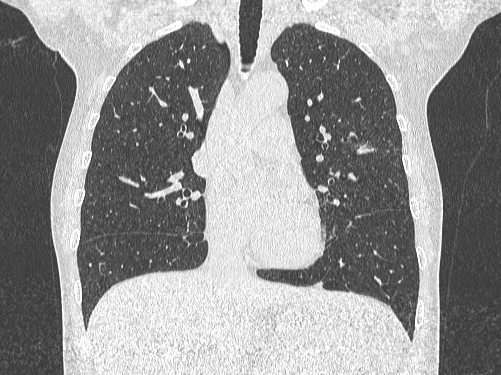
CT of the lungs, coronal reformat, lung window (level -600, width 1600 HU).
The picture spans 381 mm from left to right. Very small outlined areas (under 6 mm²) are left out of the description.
FINDINGS: This plane shows a lesion within the mid left lung, with aerated lung around it, about 18 x 14 mm. Only the margin of the tumor lies in this plane.